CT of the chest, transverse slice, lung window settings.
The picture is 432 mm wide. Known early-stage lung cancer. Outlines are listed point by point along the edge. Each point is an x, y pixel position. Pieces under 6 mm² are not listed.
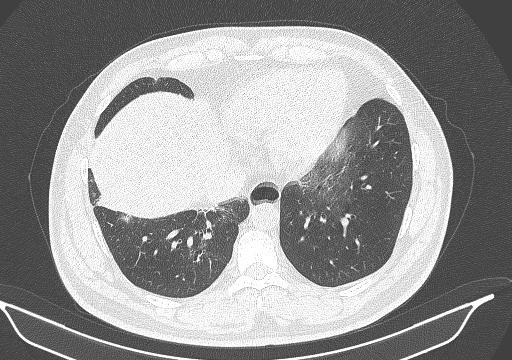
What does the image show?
Lesion in the lower right lung, about 9 by 6 mm in this plane. This slice lies near the lower end of the tumor.
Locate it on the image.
Its edge follows 131,214 134,215 134,219 131,220 128,218 127,219 125,218 126,215 128,216.